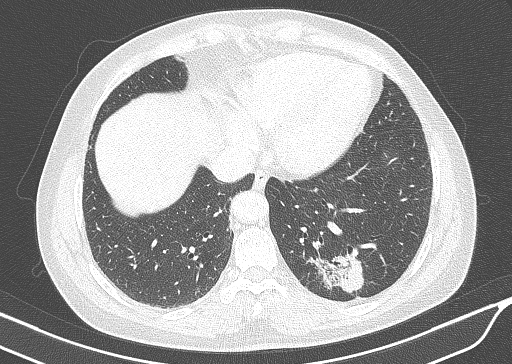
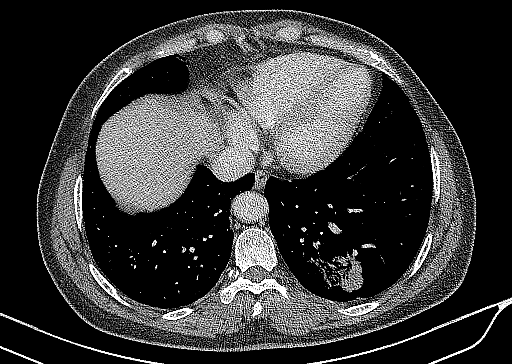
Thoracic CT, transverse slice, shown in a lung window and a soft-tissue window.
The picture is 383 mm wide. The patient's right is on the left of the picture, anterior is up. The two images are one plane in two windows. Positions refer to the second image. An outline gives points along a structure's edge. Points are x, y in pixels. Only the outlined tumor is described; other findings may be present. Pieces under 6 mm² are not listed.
There is a mass in the lower left lung, surrounded by aerated lung, posteriorly, measuring about 4.3 x 3.4 cm on this slice. Its outline runs through (351, 250) (354, 252) (353, 256) (360, 261) (364, 270) (364, 281) (362, 287) (355, 291) (347, 291) (337, 287) (326, 287) (321, 282) (317, 282) (311, 278) (310, 270) (312, 268) (310, 265) (314, 262) (318, 253) (326, 261) (334, 254) (340, 257) (343, 254) (346, 255). Primary lung cancer should be considered.